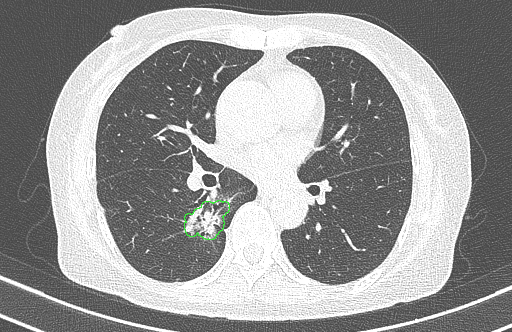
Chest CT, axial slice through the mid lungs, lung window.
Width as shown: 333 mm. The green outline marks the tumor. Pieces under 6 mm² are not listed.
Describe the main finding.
There is a mass within the mid right lung, posteriorly, measuring about 33 x 23 mm on this slice. Concerning for primary lung cancer.